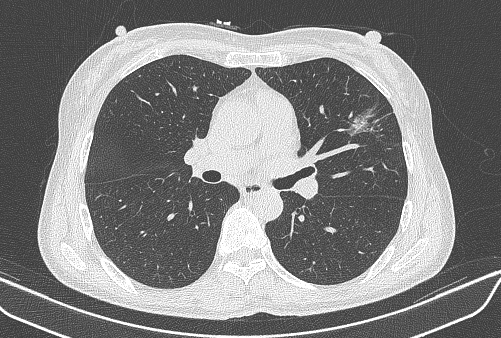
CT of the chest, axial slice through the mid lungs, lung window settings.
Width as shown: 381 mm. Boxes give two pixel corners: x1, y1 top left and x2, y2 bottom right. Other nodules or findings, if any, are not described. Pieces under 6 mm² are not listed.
There is a lesion within the mid left lung, with aerated lung around it, anteriorly, measuring about 2.5 x 2.1 cm on this slice. Location on the image: x1=347 y1=114 x2=377 y2=136. Concerning for primary lung cancer.